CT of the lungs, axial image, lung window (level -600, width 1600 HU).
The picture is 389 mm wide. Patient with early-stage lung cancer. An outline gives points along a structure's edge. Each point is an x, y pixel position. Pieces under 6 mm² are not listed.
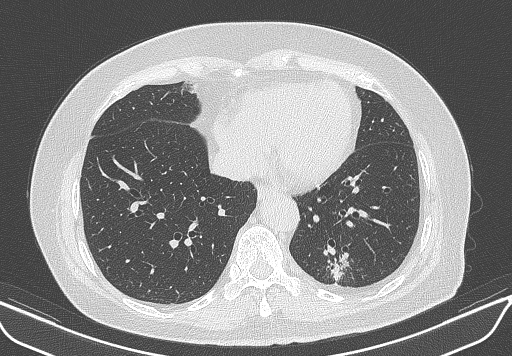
Nodule in the lower left lung, toward the back, about 20 x 13 mm in this plane. Its outline runs through 341,257 341,259 346,265 345,273 343,276 344,278 339,282 332,276 329,270 332,267 330,264 332,262 335,264. In keeping with the known early-stage lung cancer.